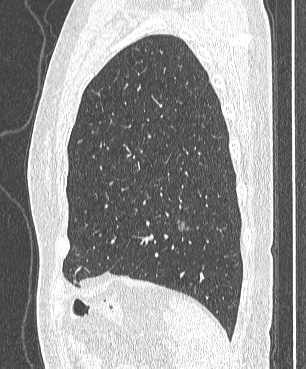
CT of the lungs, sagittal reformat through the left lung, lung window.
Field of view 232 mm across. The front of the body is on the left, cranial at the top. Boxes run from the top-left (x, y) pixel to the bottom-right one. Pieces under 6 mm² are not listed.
Description: Nodule within the lower left lung, with aerated lung around it, about 12 by 7 mm in this plane. Its bounding box is (177, 218) to (187, 232).
Impression: Concerning for primary lung cancer.